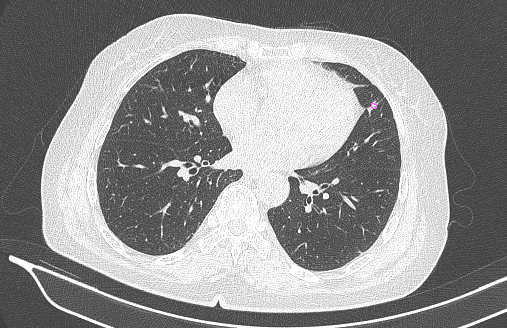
CT of the lungs, transverse slice through the lower lungs, lung window settings.
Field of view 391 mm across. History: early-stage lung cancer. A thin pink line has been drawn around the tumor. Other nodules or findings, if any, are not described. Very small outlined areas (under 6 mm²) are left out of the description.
- Findings: Nodule within the lower left lung, with aerated lung around it, anteriorly, about 4 x 3 mm in this plane. The tumor is larger on the slices above.